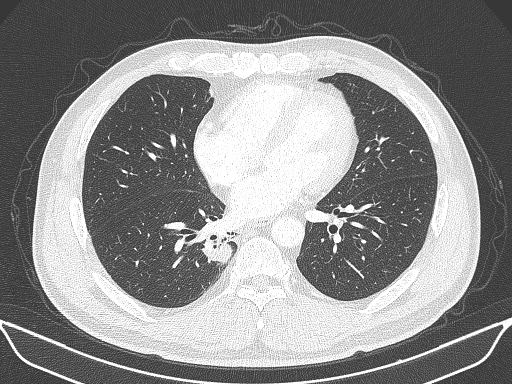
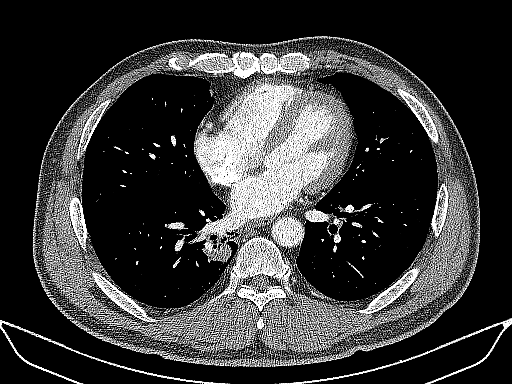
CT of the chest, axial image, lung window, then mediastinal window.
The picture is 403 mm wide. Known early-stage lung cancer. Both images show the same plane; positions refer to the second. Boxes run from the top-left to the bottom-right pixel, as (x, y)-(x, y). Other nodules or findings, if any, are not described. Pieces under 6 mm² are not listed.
FINDINGS: There is a lesion within the right lung, posteriorly, measuring about 2.2 x 1.6 cm on this slice. The tumor is larger on the slices above. It has a median CT number of about 35 HU. Position: (206, 244)-(233, 266).